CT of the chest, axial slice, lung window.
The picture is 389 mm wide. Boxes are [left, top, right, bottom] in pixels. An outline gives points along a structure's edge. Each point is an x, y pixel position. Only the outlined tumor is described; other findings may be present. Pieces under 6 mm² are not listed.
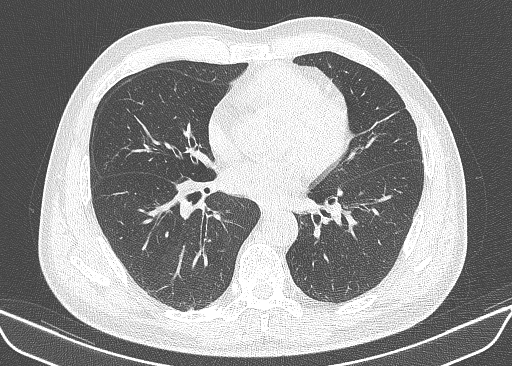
Three separate areas of tumor are outlined on this slice. The tumor lies within the lower right lung, with aerated lung around it. Part 1 measures about 13 by 7 mm. Part 2 measures about 7 x 5 mm. Part 3 measures about 5 x 4 mm. Part 1. Its bounding box is [142, 143, 155, 153]. Part 2. Its outline runs through 150,135 155,140 151,143 150,142 151,140 149,137. Part 3. Position: [141, 136, 145, 141]. Concerning for primary lung cancer.